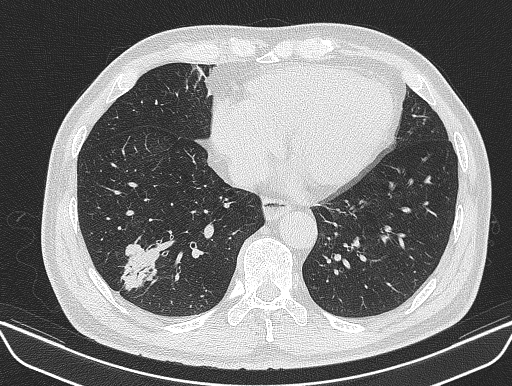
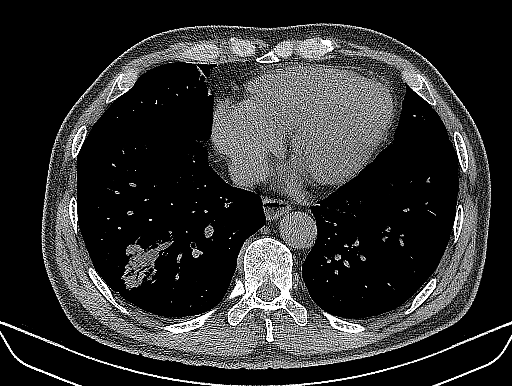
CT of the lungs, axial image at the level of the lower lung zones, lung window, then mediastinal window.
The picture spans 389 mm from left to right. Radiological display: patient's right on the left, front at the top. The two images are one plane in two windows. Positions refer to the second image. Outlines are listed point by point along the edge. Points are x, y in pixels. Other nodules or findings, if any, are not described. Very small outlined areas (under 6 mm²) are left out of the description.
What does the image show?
There is a solid mass in the lower right lung, surrounded by aerated lung, posteriorly, measuring about 4.1 x 3.3 cm on this slice. Concerning for primary lung cancer.
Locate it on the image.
Its edge follows 128,244 138,244 145,250 158,249 160,251 159,259 154,267 156,270 155,278 152,280 148,280 145,286 136,287 130,291 125,290 122,287 119,277 120,272 125,267 127,262 127,258 125,255 125,247.